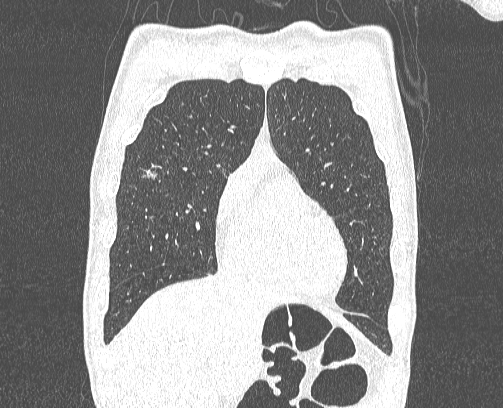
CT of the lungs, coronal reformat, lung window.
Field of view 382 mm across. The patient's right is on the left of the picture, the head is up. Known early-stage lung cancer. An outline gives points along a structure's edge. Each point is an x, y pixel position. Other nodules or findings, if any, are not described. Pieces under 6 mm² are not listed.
Nodule within the mid right lung, with aerated lung around it, about 18 x 13 mm in this plane. Outline: (144, 167) (150, 167) (151, 170) (158, 170) (158, 175) (160, 176) (160, 182) (155, 182) (154, 179) (143, 179) (142, 174). This is the known early-stage lung cancer.